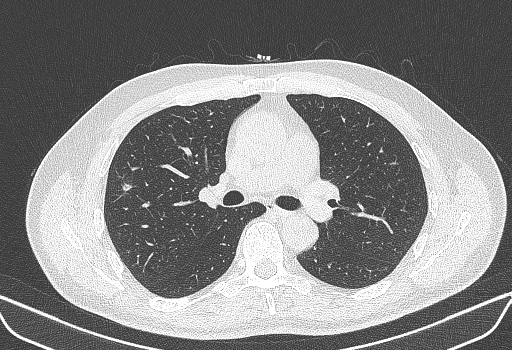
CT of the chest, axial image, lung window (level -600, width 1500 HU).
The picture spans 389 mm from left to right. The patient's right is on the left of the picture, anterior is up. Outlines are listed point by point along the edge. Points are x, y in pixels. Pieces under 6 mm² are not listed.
This slice shows a nodule in the mid right lung, surrounded by aerated lung, about 1.3 x 1.2 cm. Its outline runs through 124,179 127,181 130,179 133,184 132,186 133,188 127,194 122,191 119,185. Suspicious for primary lung cancer.